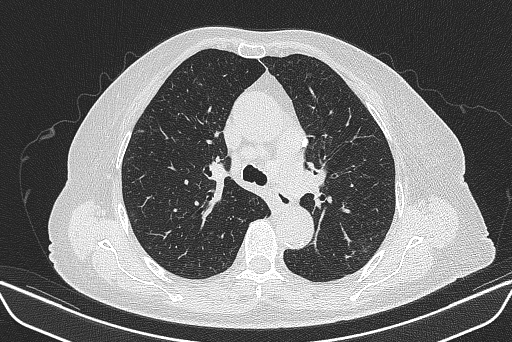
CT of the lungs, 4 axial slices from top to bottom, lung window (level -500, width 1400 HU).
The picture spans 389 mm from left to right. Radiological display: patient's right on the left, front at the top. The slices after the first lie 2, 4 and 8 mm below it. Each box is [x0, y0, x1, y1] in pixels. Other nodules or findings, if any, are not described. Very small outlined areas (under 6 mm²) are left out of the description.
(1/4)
This slice shows a nodule within the left lung, with aerated lung around it, toward the back, about 12 x 10 mm. This slice lies near the upper end of the tumor. It lies within [359, 243, 372, 255].
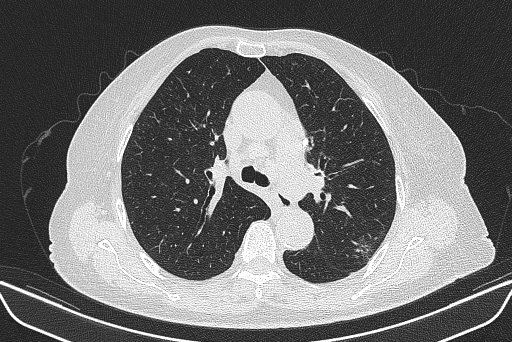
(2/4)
Nodule within the left lung, toward the back, about 1.8 x 1.7 cm in this plane. It lies within [357, 237, 376, 259].
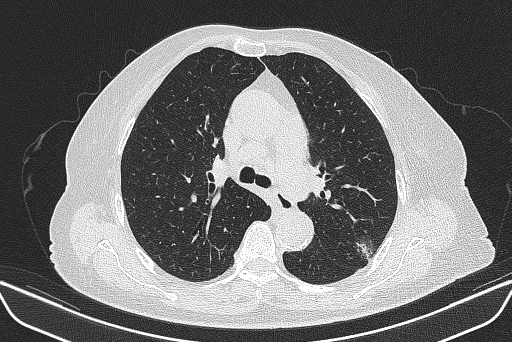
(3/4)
It measures about 2.0 x 1.7 cm on this slice. Its bounding box is [356, 236, 377, 260].
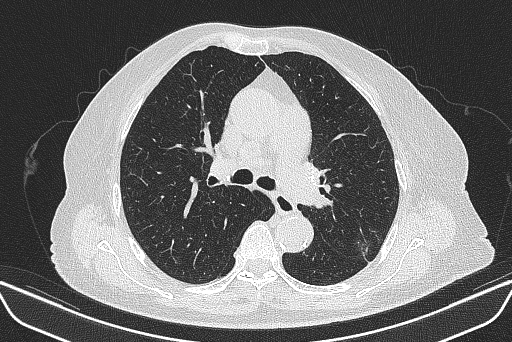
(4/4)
There is a nodule in the mid left lung, surrounded by aerated lung, toward the back, measuring about 17 by 10 mm on this slice. Its bounding box is [359, 239, 373, 258].
Summary: The nodule measures 20 x 17 mm at its widest and spans 12 mm craniocaudally. Concerning for primary lung cancer.